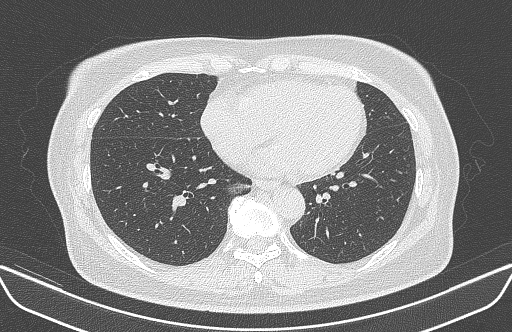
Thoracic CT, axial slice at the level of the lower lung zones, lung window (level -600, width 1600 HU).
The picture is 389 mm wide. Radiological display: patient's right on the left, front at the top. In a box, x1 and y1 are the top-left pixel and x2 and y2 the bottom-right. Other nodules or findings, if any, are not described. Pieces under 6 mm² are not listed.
FINDINGS: This slice shows a nodule within the lower right lung, about 19 x 11 mm. Location on the image: x1=228 y1=182 x2=251 y2=196.
Summary: Primary lung cancer should be considered.